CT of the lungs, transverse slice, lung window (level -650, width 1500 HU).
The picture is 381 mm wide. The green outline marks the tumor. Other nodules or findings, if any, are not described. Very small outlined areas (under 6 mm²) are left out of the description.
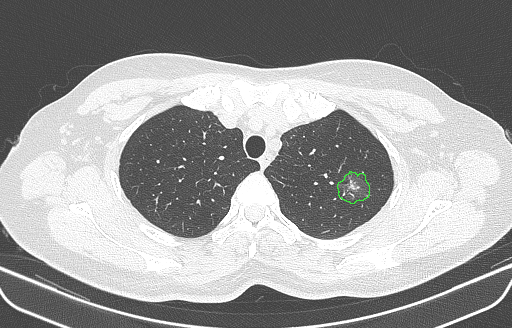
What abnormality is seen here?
This slice shows a nodule in the upper left lung, surrounded by aerated lung, about 2.4 x 2.3 cm. Primary lung cancer should be considered.